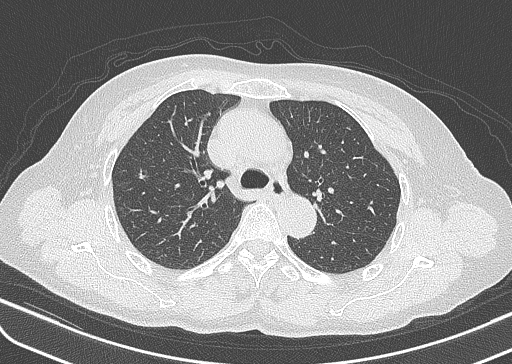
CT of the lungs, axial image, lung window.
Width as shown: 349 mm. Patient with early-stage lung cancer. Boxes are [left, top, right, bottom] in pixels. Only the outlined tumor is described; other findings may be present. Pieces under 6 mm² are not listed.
Findings: A nodule is seen within the right lung, with aerated lung around it; it measures about 7 by 7 mm here. The tumor is larger on the slices above. It lies within [138, 171, 146, 179].